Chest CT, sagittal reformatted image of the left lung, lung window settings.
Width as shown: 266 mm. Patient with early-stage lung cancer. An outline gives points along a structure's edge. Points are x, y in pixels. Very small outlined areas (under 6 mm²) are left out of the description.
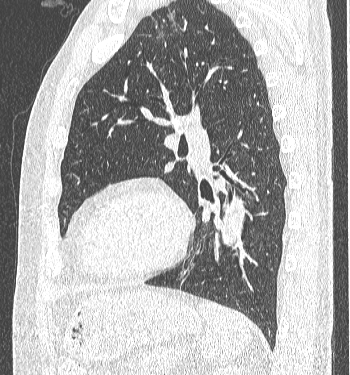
Findings: Nodule within the upper left lung, with aerated lung around it, about 22 x 16 mm in this plane. Outline: 169,12 173,13 175,21 180,22 181,27 175,37 172,38 170,37 171,30 168,28 164,29 165,36 161,37 160,36 160,32 162,29 161,22 170,21 170,18 168,16.
Conclusion: In keeping with the known early-stage lung cancer.